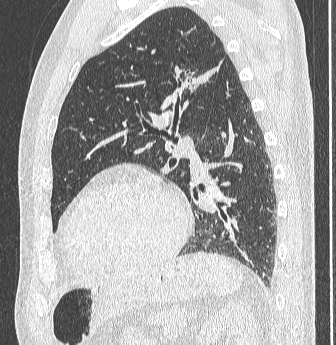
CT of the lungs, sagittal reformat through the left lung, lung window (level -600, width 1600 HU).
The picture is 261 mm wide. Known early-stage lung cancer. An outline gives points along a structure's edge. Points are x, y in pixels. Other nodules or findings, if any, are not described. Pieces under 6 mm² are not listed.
- Findings: A mass is seen in the upper left lung, surrounded by aerated lung, toward the back; it measures about 4.0 x 2.2 cm here.
- Position: 205,71 213,71 214,75 211,76 206,83 201,83 197,86 196,90 192,91 191,101 185,101 184,94 169,94 170,90 176,89 182,83 186,73 190,73 191,75 199,77 201,73 204,73.
- Impression: This is the known early-stage lung cancer.